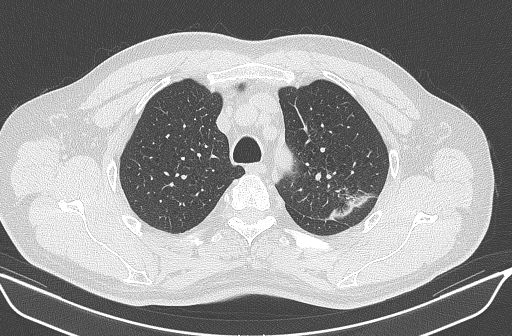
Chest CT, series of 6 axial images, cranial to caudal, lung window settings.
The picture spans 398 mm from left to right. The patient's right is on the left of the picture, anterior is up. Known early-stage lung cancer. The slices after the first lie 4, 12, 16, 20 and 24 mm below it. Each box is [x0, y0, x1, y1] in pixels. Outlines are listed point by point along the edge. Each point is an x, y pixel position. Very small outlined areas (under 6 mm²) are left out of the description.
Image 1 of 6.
A lesion is seen in the upper left lung, surrounded by aerated lung, toward the back; it measures about 2.2 x 1.5 cm here. This slice lies near the upper end of the tumor.
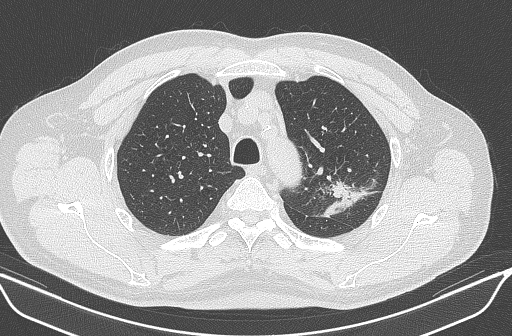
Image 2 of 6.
Two separate areas of tumor are outlined on this slice. The tumor lies in the upper left lung, surrounded by aerated lung, toward the back. Part 1 measures about 37 x 22 mm. Part 2 measures about 6 x 4 mm. Part 1. Its edge follows 336,182 350,185 356,184 364,195 359,200 353,199 350,201 354,202 354,204 349,206 336,205 330,214 324,215 323,211 332,204 332,201 342,199 336,198 332,194 332,188. Part 2. Location on the image: [324, 187, 329, 192].
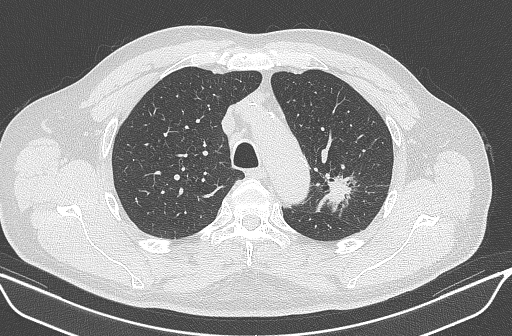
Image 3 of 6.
Mass in the upper left lung, surrounded by aerated lung, toward the back, about 42 by 26 mm in this plane.
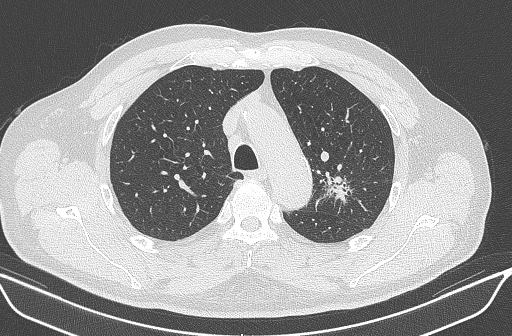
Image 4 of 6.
This slice shows a lesion in the left lung, surrounded by aerated lung, about 25 by 19 mm.
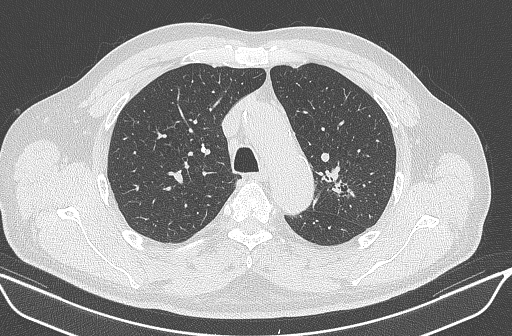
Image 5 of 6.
It measures about 3.0 x 2.3 cm on this slice.
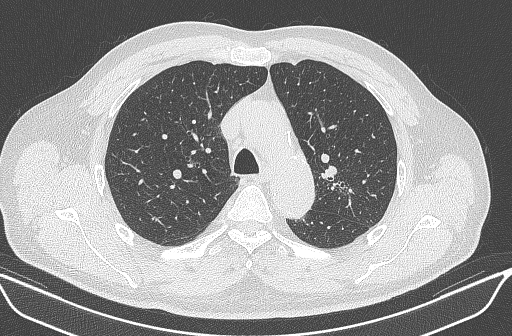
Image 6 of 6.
It measures about 2.2 x 1.1 cm on this slice. This slice lies near the lower end of the tumor.
Conclusion: Mass measuring 4.2 x 2.6 cm on its widest slice and 36 mm from top to bottom, volume about 10 mL. This is the known early-stage lung cancer.